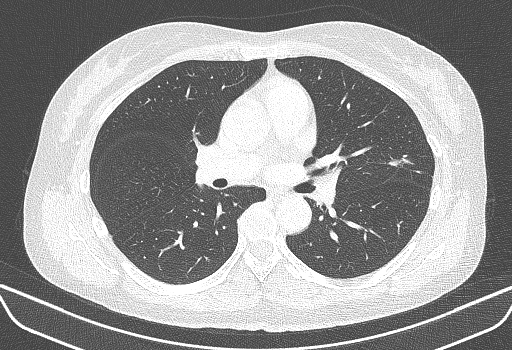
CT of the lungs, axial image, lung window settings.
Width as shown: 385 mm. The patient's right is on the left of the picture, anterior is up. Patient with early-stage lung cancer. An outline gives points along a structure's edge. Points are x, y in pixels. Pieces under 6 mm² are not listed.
Nodule in the mid left lung, surrounded by aerated lung, about 26 by 11 mm in this plane. Its outline runs through 402,156 405,156 408,158 411,166 419,168 421,172 419,174 416,174 410,167 409,168 406,166 404,167 400,163 397,167 390,164 391,160 394,158 400,159. In keeping with the known early-stage lung cancer.